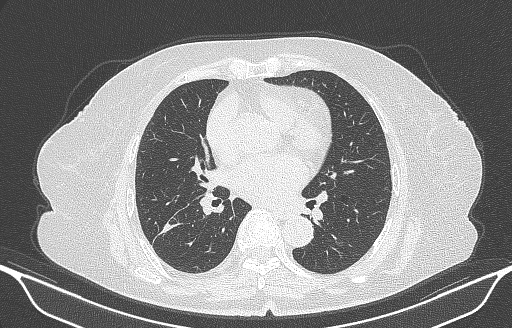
CT of the lungs, axial slice at the level of the middle lung zones, lung window.
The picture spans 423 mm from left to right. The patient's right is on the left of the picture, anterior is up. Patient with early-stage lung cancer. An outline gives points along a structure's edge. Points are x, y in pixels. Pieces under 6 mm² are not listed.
- Findings: This slice shows a nodule within the mid left lung, with aerated lung around it, toward the back, about 12 by 11 mm. This slice lies near the upper end of the tumor.
- Position: Its edge follows (339, 237) (344, 239) (349, 243) (347, 246) (344, 246) (340, 250) (337, 248) (338, 245) (336, 241).